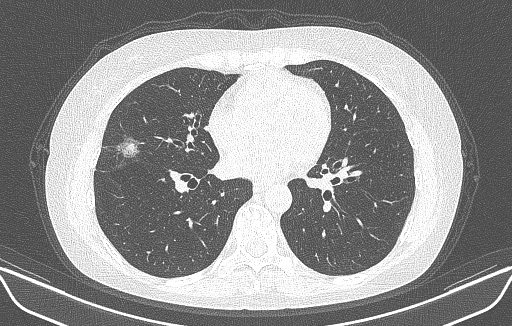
Thoracic CT, 4 axial slices from top to bottom, lung window (level -700, width 1500 HU).
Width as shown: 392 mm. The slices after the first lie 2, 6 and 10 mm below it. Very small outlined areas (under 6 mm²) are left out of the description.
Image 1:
Nodule within the right lung, with aerated lung around it, about 20 by 19 mm in this plane.
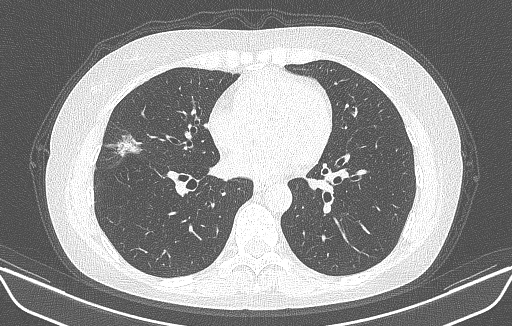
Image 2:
Nodule within the lower right lung, with aerated lung around it, about 23 x 18 mm in this plane.
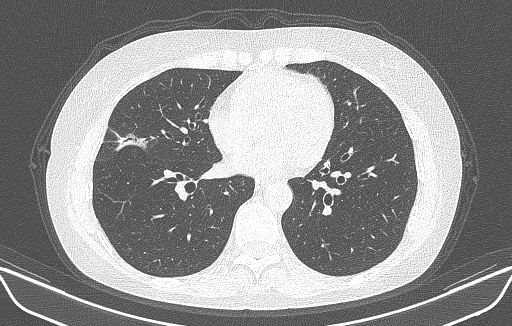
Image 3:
At this level it is about 2.5 x 1.8 cm.
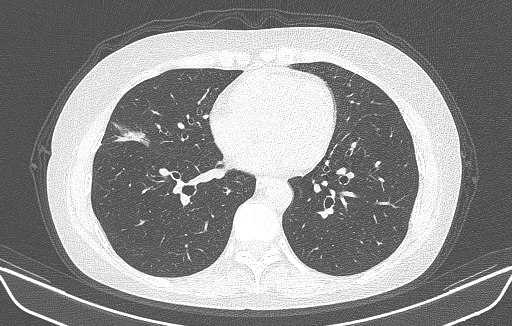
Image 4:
The nodule measures about 28 x 12 mm here.
Summary: Nodule measuring 23 by 18 mm on its widest slice and 20 mm from top to bottom, volume about 3.8 mL. Primary lung cancer should be considered.